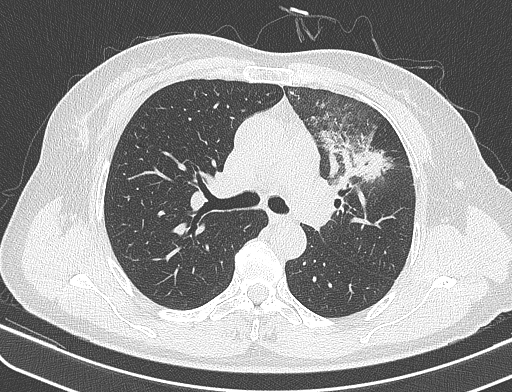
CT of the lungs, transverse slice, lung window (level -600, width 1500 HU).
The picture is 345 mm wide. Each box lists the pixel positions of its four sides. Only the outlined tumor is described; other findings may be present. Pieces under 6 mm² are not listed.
Description: Solid lesion in the left lung, about 30 by 27 mm in this plane. Position: left=356, top=144, right=397, bottom=182.
Conclusion: Primary lung cancer should be considered.